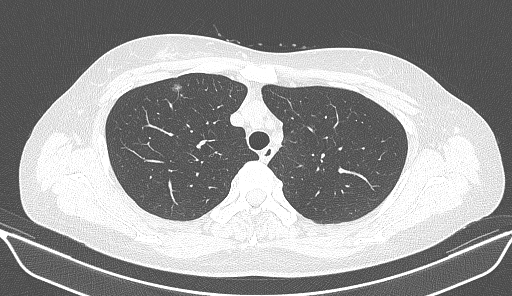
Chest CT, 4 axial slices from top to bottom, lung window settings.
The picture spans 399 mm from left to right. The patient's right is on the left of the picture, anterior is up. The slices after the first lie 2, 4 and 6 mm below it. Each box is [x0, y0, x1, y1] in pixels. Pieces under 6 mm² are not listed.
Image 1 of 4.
This slice shows a nodule within the upper right lung, with aerated lung around it, anteriorly, about 11 x 8 mm. Position: [172, 84, 182, 95].
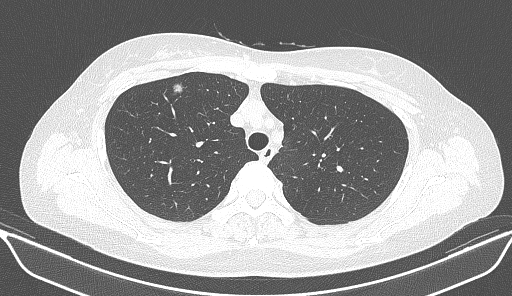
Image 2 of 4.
It measures about 12 by 9 mm on this slice. Its bounding box is [172, 83, 183, 97].
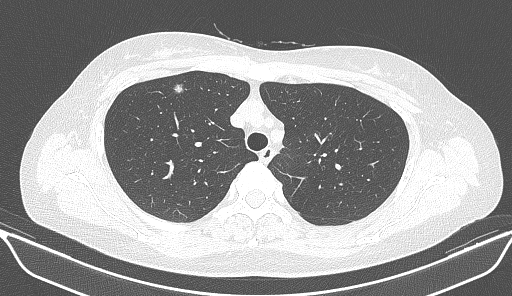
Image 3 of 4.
The nodule measures about 11 by 9 mm here. It lies within [173, 84, 184, 96].
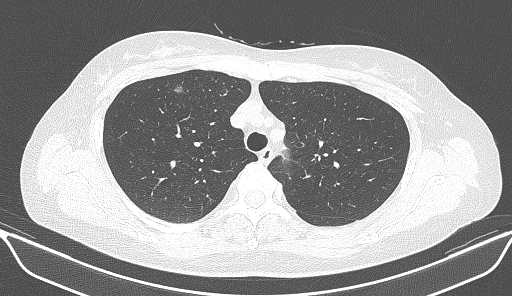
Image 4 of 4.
It measures about 10 by 8 mm on this slice. It lies within [175, 85, 183, 95].
Impression: The nodule measures 12 by 9 mm at its widest and spans 11 mm craniocaudally. Suspicious for primary lung cancer.